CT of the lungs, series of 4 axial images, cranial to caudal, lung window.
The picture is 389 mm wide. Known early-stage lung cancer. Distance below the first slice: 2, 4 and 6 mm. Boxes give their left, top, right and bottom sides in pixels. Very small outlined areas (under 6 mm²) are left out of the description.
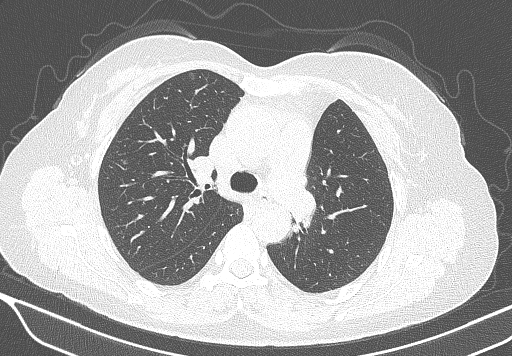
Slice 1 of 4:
Nodule within the right lung, with aerated lung around it, about 10 x 9 mm in this plane. Position: left=119, top=159, right=129, bottom=168.
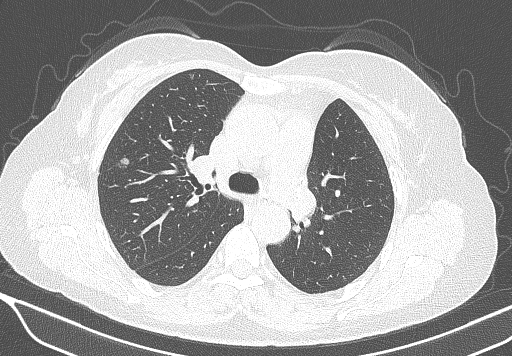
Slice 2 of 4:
The nodule measures about 14 by 9 mm here. Its bounding box is left=114, top=157, right=131, bottom=168.
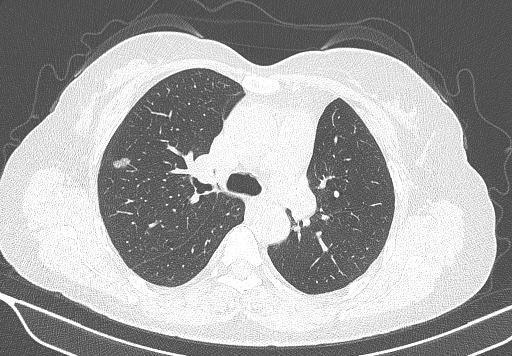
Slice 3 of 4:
It measures about 15 x 10 mm on this slice. Its bounding box is left=112, top=157, right=130, bottom=169.
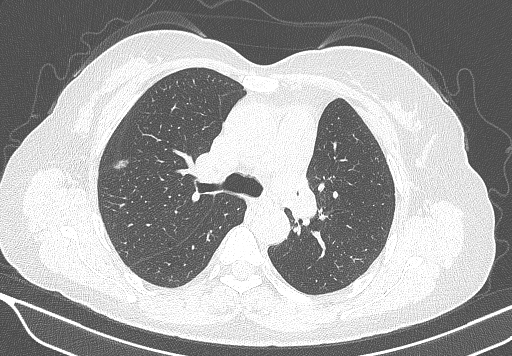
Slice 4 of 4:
It measures about 14 by 9 mm on this slice. Location on the image: left=114, top=158, right=129, bottom=169.
Impression: Nodule measuring 15 by 10 mm on its widest slice and 10 mm from top to bottom, volume about 0.64 mL. This is the known early-stage lung cancer.